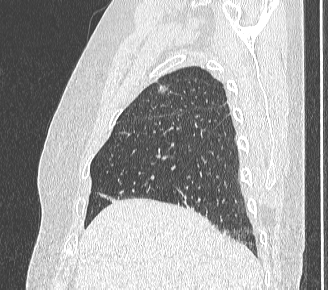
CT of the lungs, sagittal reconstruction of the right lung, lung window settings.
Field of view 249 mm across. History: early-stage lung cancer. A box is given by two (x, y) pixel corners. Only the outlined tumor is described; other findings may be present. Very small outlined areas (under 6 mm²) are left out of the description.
Nodule within the right lung, with aerated lung around it, about 16 x 12 mm in this plane. Its bounding box is (156, 83)-(172, 98). This is the known early-stage lung cancer.